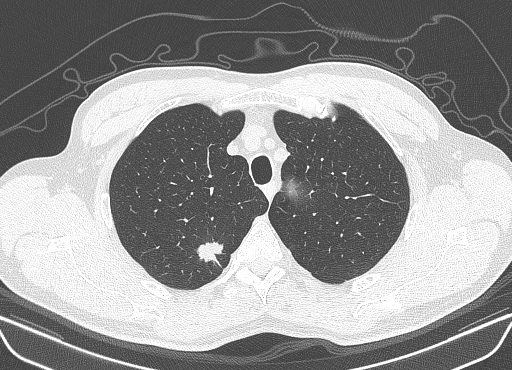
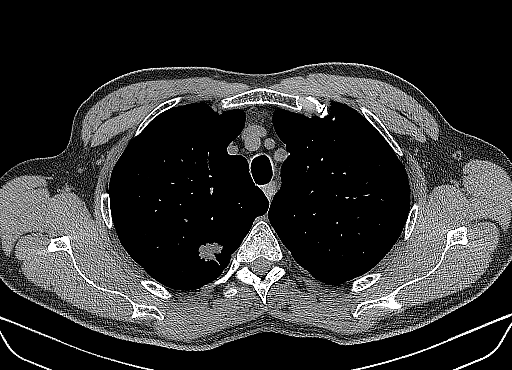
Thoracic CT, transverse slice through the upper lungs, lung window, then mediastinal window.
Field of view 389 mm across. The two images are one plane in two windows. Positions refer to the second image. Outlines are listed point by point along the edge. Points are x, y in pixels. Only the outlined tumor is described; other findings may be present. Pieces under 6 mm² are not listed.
Description: Solid nodule in the upper right lung, posteriorly, about 22 x 17 mm in this plane. Its edge follows 214,241 217,242 219,245 220,244 223,245 224,248 222,254 216,257 217,259 216,261 213,259 207,260 205,262 203,260 201,261 199,259 200,256 197,253 199,246 203,245 206,242.
Conclusion: Primary lung cancer should be considered.